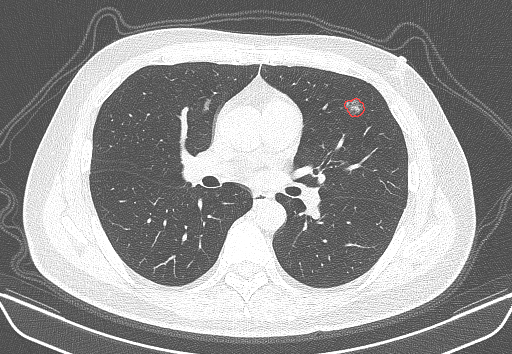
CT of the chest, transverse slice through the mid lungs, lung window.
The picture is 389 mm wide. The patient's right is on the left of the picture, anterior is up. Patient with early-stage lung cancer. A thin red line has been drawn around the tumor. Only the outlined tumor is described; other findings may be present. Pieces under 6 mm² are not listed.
On this image: There is a nodule within the mid left lung, with aerated lung around it, anteriorly, measuring about 1.5 x 1.3 cm on this slice.
Impression: This is the known early-stage lung cancer.